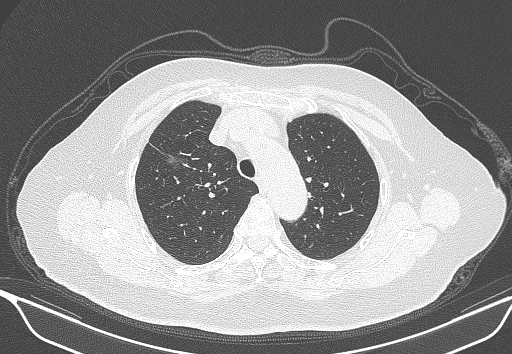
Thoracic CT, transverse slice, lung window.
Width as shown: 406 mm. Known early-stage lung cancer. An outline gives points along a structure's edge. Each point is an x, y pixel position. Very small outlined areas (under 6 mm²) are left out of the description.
FINDINGS: Nodule within the upper right lung, with aerated lung around it, about 2.1 x 1.7 cm in this plane. Outline: 169,152 173,152 174,158 177,159 181,156 184,156 189,161 189,165 182,168 183,172 181,174 179,174 177,172 177,169 174,165 167,163.
IMPRESSION: This is the known early-stage lung cancer.